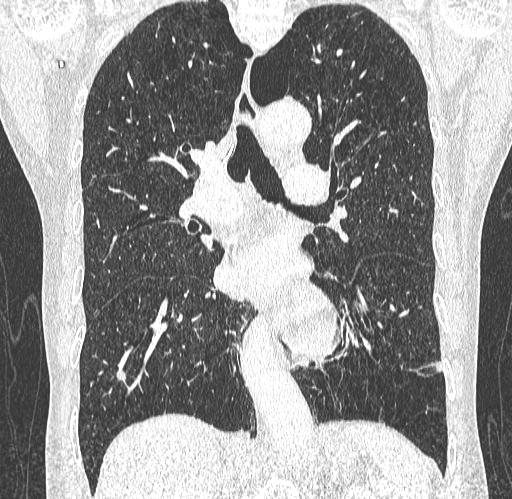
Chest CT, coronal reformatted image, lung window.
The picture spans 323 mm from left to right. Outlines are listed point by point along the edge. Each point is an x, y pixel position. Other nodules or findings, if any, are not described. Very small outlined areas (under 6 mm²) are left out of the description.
Findings: A nodule is seen in the lower left lung; it measures about 11 x 9 mm here. Its outline runs through 431,360 440,361 442,366 441,372 436,372 434,367 428,367 427,363.
IMPRESSION: Primary lung cancer should be considered.